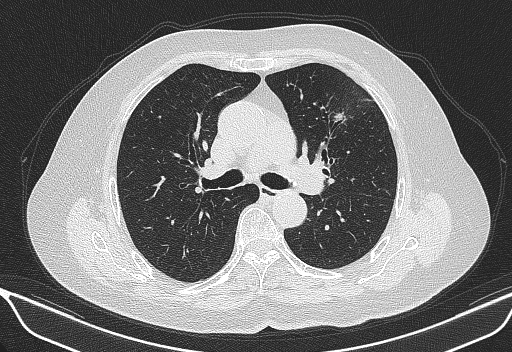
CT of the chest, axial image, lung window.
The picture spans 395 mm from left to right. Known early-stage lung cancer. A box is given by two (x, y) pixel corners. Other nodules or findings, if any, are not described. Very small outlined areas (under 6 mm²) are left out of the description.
Findings: There is a nodule in the left lung, surrounded by aerated lung, toward the front, measuring about 11 x 10 mm on this slice. The tumor is larger on the slices below. Its bounding box is (333, 113)-(345, 124).